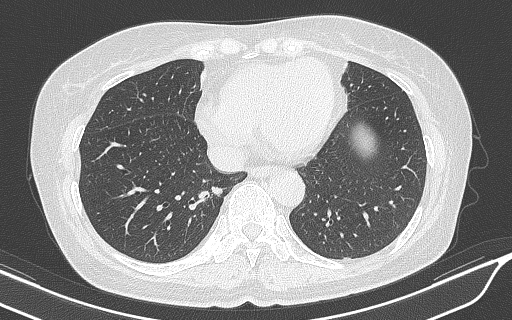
Chest CT, axial slice at the level of the lower lung zones, lung window.
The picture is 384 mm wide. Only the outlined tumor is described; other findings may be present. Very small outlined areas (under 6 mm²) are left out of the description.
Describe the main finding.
Solid nodule within the lower right lung, about 21 by 11 mm in this plane. Concerning for primary lung cancer.